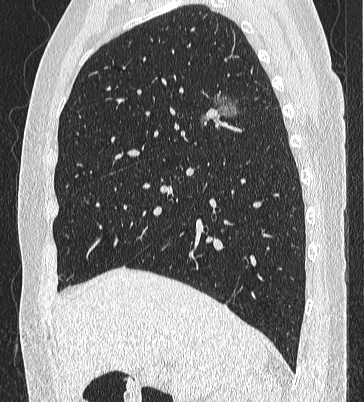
CT of the lungs, sagittal reformatted image of the right lung, lung window (level -500, width 1400 HU).
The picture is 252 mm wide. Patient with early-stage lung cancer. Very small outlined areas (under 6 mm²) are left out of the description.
Mass within the right lung, with aerated lung around it, toward the back, about 31 x 23 mm in this plane. In keeping with the known early-stage lung cancer.